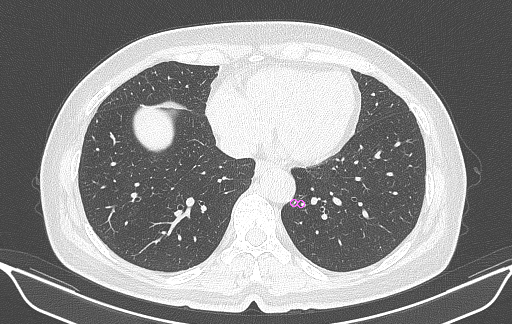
CT of the lungs, transverse slice, lung window.
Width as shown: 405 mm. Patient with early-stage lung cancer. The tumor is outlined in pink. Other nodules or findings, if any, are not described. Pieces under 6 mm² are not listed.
{"findings": "The outlined tumor is cut in two separate parts on this slice. The tumor lies in the lower left lung. Part 1 measures about 5 by 5 mm. Part 2 measures about 5 x 5 mm. The tumor is larger on the slices below."}